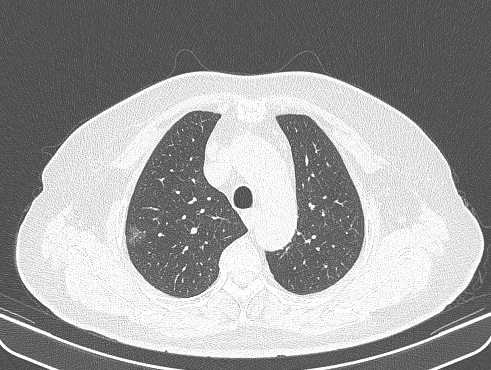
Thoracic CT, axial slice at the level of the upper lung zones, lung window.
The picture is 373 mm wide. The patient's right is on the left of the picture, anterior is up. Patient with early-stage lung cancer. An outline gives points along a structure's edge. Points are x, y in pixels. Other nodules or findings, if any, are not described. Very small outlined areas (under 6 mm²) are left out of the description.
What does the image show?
This slice shows a ground-glass nodule within the upper right lung, about 18 x 16 mm. This is the known early-stage lung cancer.
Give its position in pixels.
Its outline runs through (133, 226) (136, 226) (139, 229) (145, 230) (145, 233) (143, 235) (144, 236) (143, 243) (137, 245) (131, 245) (126, 241) (126, 229) (128, 227) (131, 228).